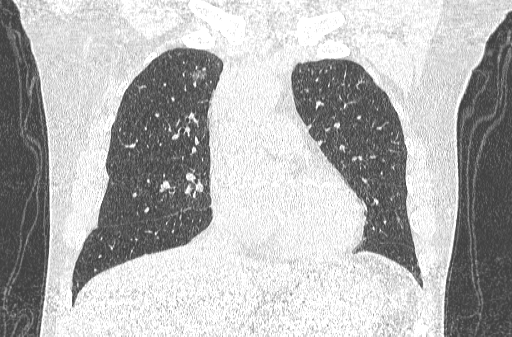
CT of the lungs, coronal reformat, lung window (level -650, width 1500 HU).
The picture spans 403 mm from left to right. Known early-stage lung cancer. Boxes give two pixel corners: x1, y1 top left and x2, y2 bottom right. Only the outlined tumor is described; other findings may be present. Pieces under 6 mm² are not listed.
FINDINGS: This plane shows a nodule in the upper right lung, surrounded by aerated lung, about 14 by 13 mm. Position: x1=192 y1=67 x2=208 y2=80.
IMPRESSION: This is the known early-stage lung cancer.